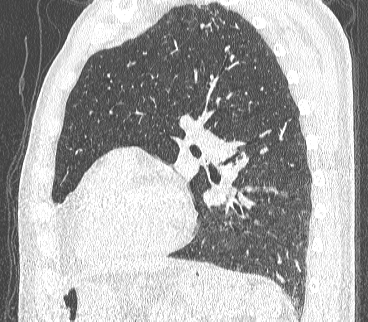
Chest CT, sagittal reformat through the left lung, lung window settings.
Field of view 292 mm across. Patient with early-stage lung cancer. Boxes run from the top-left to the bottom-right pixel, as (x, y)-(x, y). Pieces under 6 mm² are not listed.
This plane shows a nodule within the left lung, with aerated lung around it, posteriorly, about 6 by 6 mm. Its bounding box is (270, 164)-(276, 169). This is the known early-stage lung cancer.